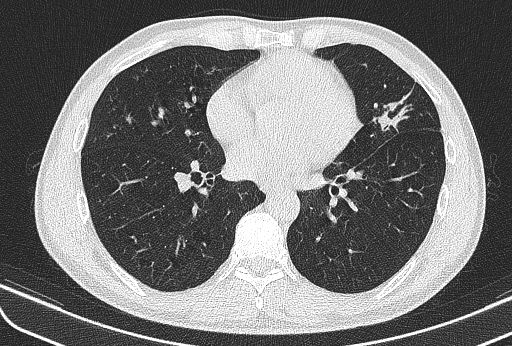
Thoracic CT, axial slice at the level of the middle lung zones, lung window settings.
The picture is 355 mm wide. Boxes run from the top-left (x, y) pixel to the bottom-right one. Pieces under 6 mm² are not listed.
Description: Lesion in the mid left lung, about 10 by 8 mm in this plane. This slice lies near the lower end of the tumor. Its bounding box is (379, 117) to (392, 126).